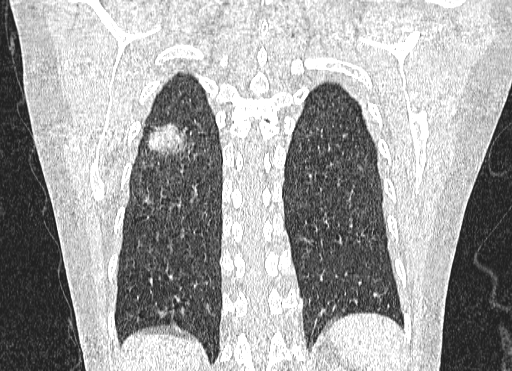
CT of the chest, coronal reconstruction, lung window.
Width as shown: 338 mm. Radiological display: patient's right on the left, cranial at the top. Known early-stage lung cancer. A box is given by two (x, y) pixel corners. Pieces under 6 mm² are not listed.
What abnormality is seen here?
A solid nodule is seen in the mid right lung, surrounded by aerated lung; it measures about 2.5 x 2.3 cm here. In keeping with the known early-stage lung cancer.
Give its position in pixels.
Position: (148, 121)-(185, 154).